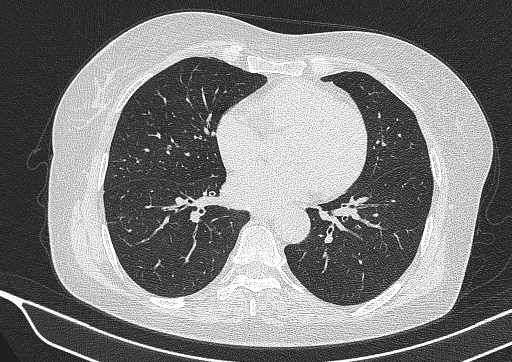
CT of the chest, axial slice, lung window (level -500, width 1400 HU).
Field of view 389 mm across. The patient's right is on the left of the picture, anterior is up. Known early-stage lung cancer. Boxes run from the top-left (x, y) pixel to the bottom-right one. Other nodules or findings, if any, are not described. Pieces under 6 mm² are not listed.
Findings: A nodule is seen in the right lung, surrounded by aerated lung; it measures about 7 x 6 mm here. This slice lies near the upper end of the tumor. It lies within (117, 213) to (123, 221).